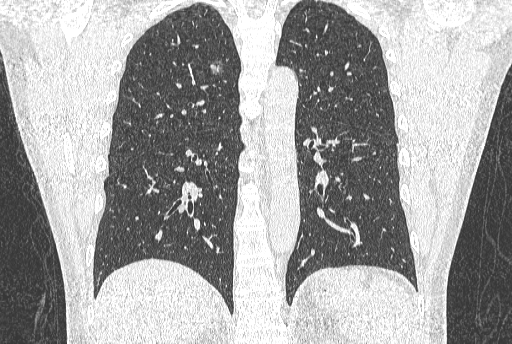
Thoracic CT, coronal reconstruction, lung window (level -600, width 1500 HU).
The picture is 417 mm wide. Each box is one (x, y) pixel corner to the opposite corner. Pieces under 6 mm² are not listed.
A nodule is seen in the upper right lung; it measures about 14 x 14 mm here. Location on the image: (210, 61) to (224, 74). Suspicious for primary lung cancer.